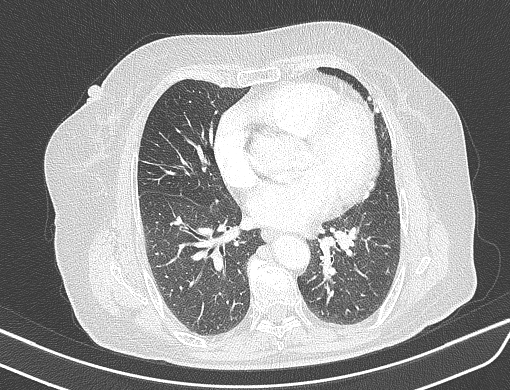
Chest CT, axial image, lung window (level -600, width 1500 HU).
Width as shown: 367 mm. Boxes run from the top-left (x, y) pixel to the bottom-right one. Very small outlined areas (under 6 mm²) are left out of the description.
FINDINGS: This slice shows a lesion within the right lung, with aerated lung around it, about 5 by 5 mm. This slice lies near the lower end of the tumor. Position: (201, 162) to (207, 167).